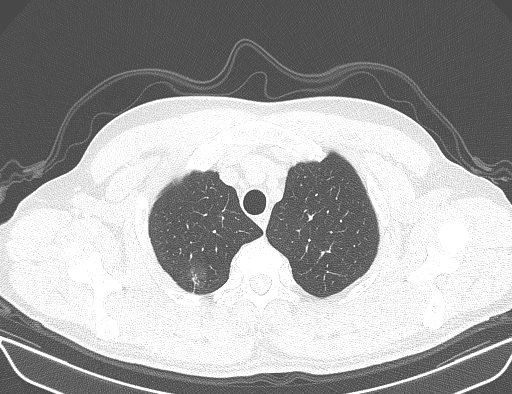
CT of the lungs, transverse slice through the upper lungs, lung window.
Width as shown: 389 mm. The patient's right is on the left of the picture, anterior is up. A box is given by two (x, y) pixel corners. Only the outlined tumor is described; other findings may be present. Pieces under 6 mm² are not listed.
Description: This slice shows a nodule within the upper right lung, with aerated lung around it, toward the back, about 20 x 18 mm. Position: (186, 266)-(208, 291).
Summary: Concerning for primary lung cancer.